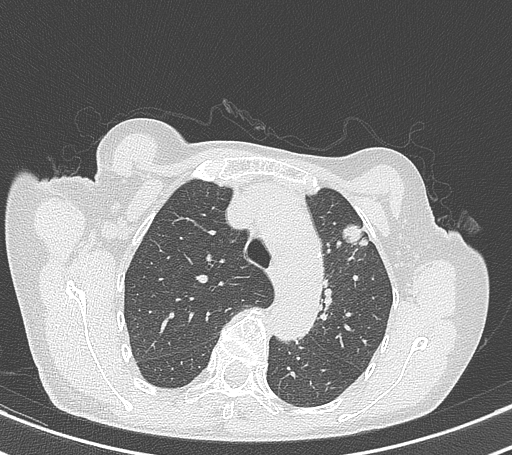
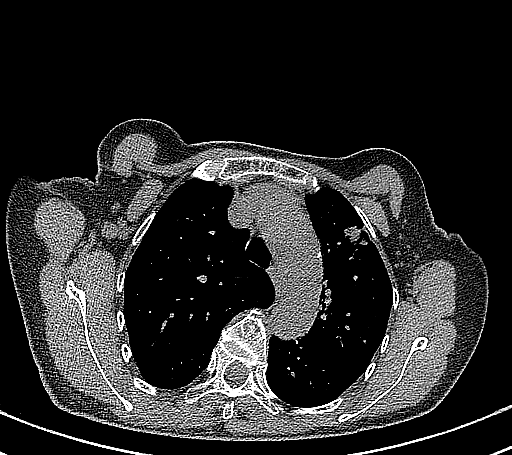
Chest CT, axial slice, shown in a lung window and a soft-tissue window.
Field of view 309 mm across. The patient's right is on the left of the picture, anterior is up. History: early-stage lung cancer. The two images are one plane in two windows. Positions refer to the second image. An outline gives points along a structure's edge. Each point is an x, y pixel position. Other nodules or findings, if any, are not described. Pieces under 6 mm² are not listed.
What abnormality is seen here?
This slice shows a nodule in the upper left lung, toward the front, about 1.8 x 1.6 cm. In keeping with the known early-stage lung cancer.
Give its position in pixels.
Its edge follows (351, 224) (361, 228) (366, 228) (366, 232) (368, 234) (366, 239) (369, 242) (368, 245) (367, 243) (364, 245) (362, 244) (355, 246) (353, 244) (346, 243) (343, 232) (346, 226).